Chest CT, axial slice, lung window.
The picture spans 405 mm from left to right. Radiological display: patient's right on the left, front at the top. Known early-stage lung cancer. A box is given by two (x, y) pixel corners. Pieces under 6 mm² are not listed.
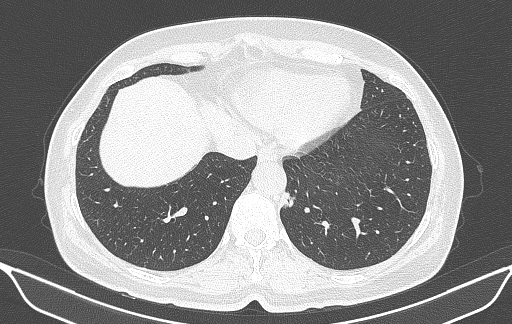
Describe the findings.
Solid nodule in the lower left lung, about 14 x 12 mm in this plane. This is the known early-stage lung cancer.
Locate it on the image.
Position: (281, 193)-(297, 207).